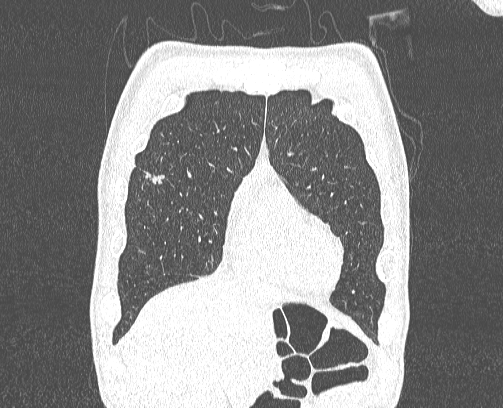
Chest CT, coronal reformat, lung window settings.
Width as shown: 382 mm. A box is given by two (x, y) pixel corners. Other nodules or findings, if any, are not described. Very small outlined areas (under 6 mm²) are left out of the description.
Findings: Nodule within the mid right lung, with aerated lung around it, about 1.7 x 1.4 cm in this plane. Location on the image: (145, 170)-(165, 185).
IMPRESSION: Primary lung cancer should be considered.